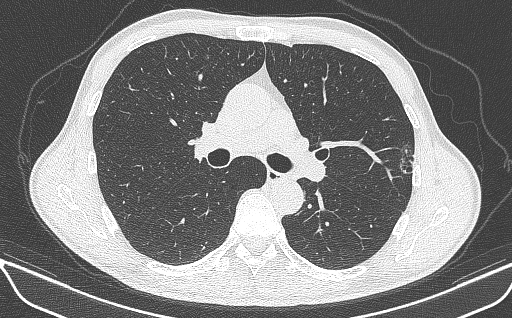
CT of the chest, transverse slice through the mid lungs, lung window.
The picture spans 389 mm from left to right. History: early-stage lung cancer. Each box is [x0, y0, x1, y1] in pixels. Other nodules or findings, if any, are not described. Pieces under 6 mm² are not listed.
Description: Ground-glass nodule within the mid left lung, about 21 x 13 mm in this plane. It lies within [399, 146, 413, 172].
IMPRESSION: In keeping with the known early-stage lung cancer.